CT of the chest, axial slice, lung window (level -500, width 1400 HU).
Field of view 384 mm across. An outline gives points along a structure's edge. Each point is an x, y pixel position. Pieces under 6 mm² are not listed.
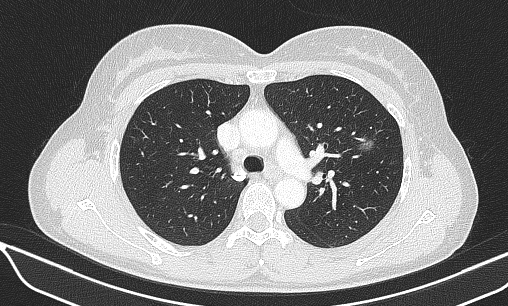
This slice shows a nodule in the left lung, surrounded by aerated lung, about 14 by 13 mm. Outline: (360, 137) (363, 138) (367, 137) (371, 139) (372, 140) (371, 144) (373, 146) (373, 149) (367, 150) (365, 152) (361, 149) (358, 150) (356, 147) (359, 143) (358, 139). Concerning for primary lung cancer.